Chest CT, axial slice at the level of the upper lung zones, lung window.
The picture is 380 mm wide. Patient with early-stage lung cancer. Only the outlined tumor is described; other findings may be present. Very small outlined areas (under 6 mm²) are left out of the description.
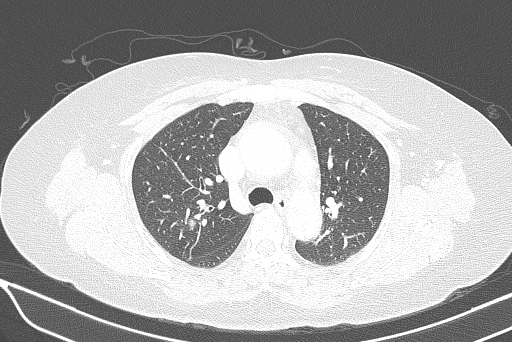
Findings: Nodule in the upper right lung, surrounded by aerated lung, posteriorly, about 1.5 x 1.3 cm in this plane. The tumor is larger on the slices above.